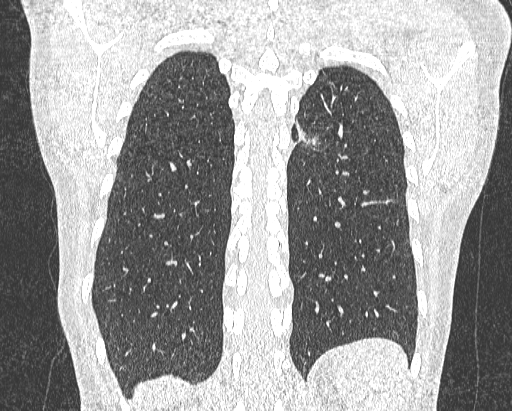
Chest CT, coronal reformatted image, lung window.
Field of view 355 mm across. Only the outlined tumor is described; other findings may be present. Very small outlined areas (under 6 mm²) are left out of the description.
On this image: There is a nodule within the mid left lung, measuring about 18 by 13 mm on this plane.
IMPRESSION: Primary lung cancer should be considered.